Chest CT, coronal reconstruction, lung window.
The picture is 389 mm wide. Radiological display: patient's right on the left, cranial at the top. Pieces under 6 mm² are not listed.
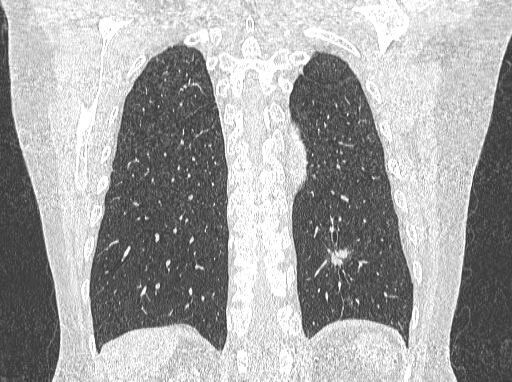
FINDINGS: A nodule is seen in the lower left lung, surrounded by aerated lung; it measures about 1.6 x 1.1 cm here.
Conclusion: Suspicious for primary lung cancer.